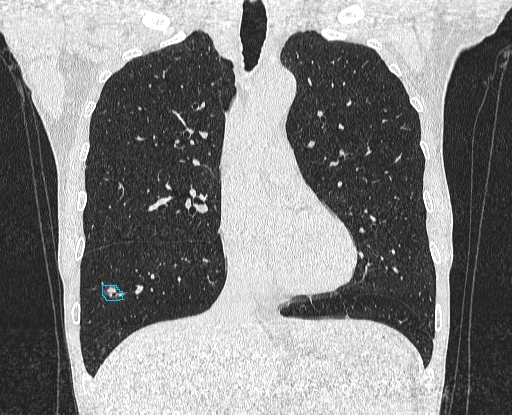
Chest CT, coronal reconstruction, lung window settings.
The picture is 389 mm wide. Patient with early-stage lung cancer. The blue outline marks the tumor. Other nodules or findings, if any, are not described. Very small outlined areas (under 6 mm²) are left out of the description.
There is a nodule within the lower right lung, with aerated lung around it, measuring about 17 by 12 mm on this plane. In keeping with the known early-stage lung cancer.